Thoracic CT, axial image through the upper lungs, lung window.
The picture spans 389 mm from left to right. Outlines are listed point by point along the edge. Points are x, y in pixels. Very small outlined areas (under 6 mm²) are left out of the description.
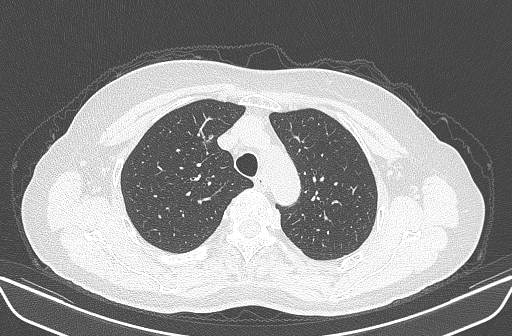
Findings: There is a nodule in the upper right lung, toward the front, measuring about 12 by 10 mm on this slice. Its edge follows 211,134 214,136 212,139 212,144 211,146 206,147 205,145 201,143 201,141 205,136 208,137.
IMPRESSION: Concerning for primary lung cancer.